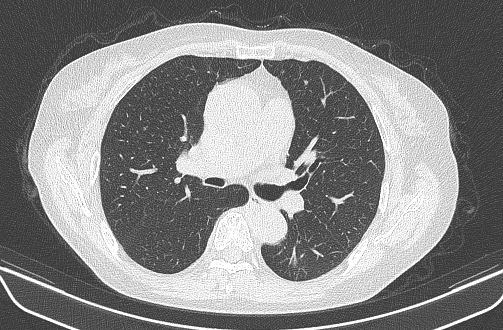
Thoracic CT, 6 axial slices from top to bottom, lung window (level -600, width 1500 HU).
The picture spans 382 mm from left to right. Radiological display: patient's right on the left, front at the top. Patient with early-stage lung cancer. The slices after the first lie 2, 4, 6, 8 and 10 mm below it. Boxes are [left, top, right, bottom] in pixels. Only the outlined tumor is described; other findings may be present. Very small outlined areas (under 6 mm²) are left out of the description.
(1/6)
Nodule within the mid left lung, with aerated lung around it, posteriorly, about 13 by 11 mm in this plane. Position: [291, 252, 305, 267].
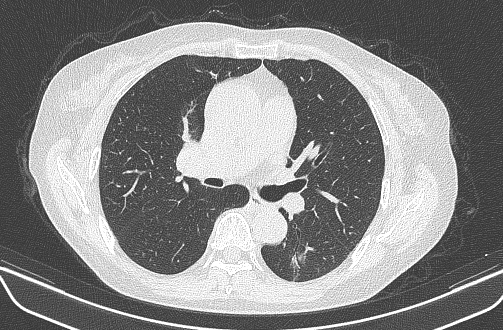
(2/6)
It measures about 16 x 13 mm on this slice.
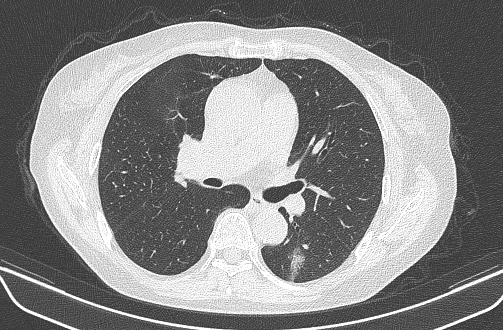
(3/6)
At this level it is about 17 x 16 mm.
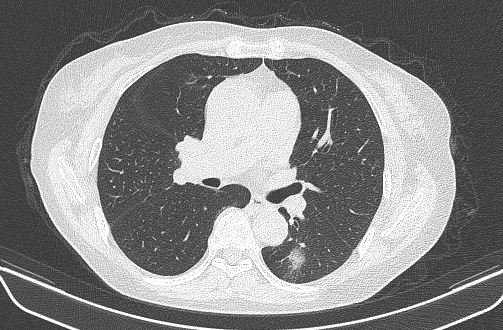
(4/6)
At this level it is about 19 by 16 mm.
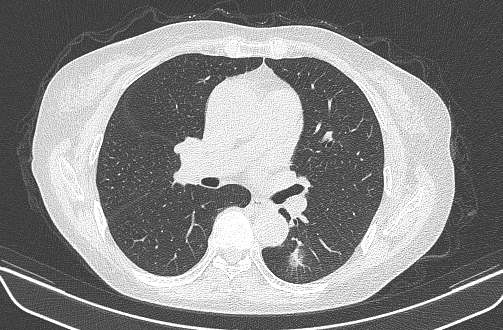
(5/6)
It measures about 18 by 14 mm on this slice.
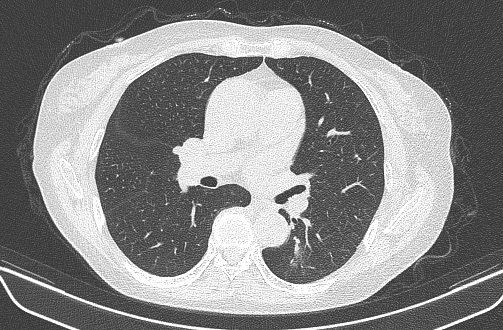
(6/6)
At this level it is about 14 by 8 mm. Location on the image: [292, 247, 301, 264].
Impression: Nodule measuring 1.9 x 1.6 cm on its widest slice and 13 mm from top to bottom, volume about 1.6 mL. In keeping with the known early-stage lung cancer.